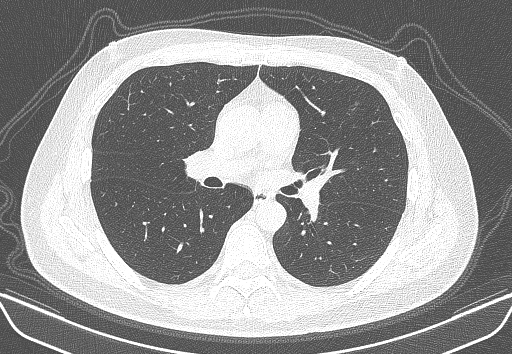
Thoracic CT, series of 4 axial images, cranial to caudal, lung window settings.
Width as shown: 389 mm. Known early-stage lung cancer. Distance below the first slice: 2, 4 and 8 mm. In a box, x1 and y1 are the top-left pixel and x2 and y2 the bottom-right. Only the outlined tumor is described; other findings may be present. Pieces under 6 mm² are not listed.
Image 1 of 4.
A nodule is seen in the mid left lung, surrounded by aerated lung, anteriorly; it measures about 11 by 10 mm here. Location on the image: x1=349 y1=102 x2=360 y2=115.
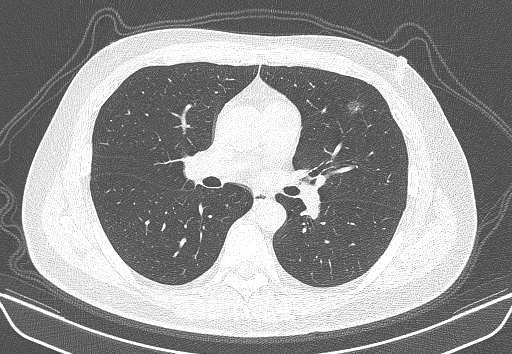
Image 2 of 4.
At this level it is about 14 x 13 mm. Its bounding box is x1=346 y1=100 x2=362 y2=116.
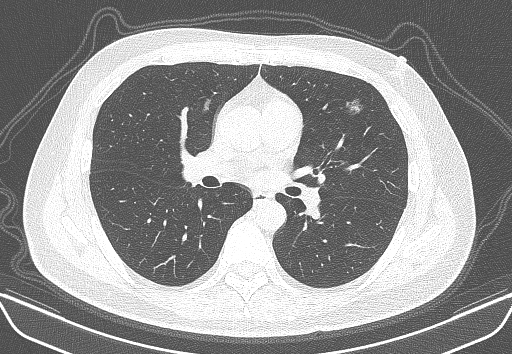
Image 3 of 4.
It measures about 1.5 x 1.3 cm on this slice. Location on the image: x1=345 y1=99 x2=363 y2=115.
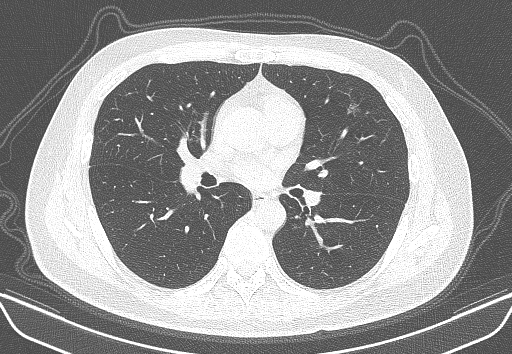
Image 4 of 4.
The nodule measures about 1.3 x 1.1 cm here. Location on the image: x1=347 y1=102 x2=362 y2=116.
Impression: Nodule measuring 15 x 13 mm on its widest slice and 12 mm from top to bottom, volume about 1.1 mL. This is the known early-stage lung cancer.